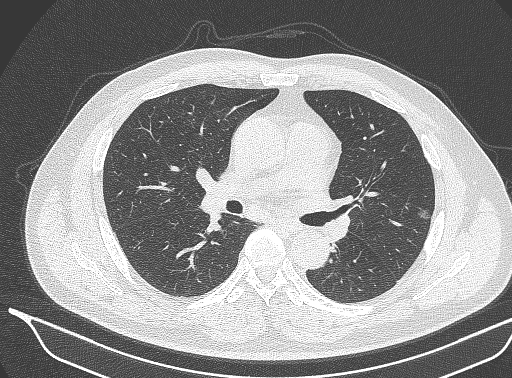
CT of the chest, transverse slice at the level of the middle lung zones, lung window.
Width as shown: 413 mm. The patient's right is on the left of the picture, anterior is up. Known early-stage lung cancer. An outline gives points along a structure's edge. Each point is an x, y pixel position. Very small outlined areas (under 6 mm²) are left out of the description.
FINDINGS: Nodule in the mid left lung, about 12 x 10 mm in this plane. Its outline runs through (419, 208) (421, 208) (423, 210) (426, 208) (429, 209) (430, 211) (429, 218) (424, 219) (418, 216) (417, 210).
Impression: In keeping with the known early-stage lung cancer.